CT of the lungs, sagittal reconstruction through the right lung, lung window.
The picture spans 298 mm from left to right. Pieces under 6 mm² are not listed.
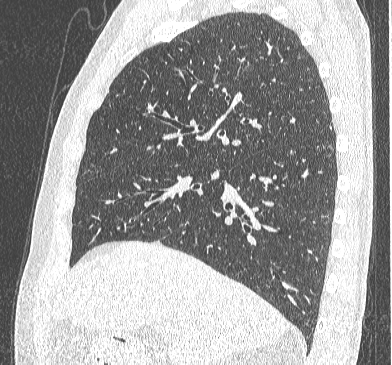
Description: This plane shows a lesion within the upper right lung, with aerated lung around it, about 19 by 11 mm. This plane passes near the tumor's edge.